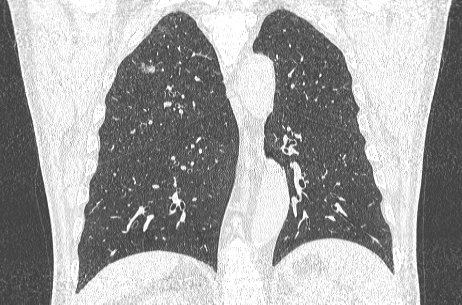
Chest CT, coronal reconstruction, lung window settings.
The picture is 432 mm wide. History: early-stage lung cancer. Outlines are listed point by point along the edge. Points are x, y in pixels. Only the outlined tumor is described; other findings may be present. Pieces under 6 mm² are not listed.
Description: A nodule is seen in the upper right lung, surrounded by aerated lung; it measures about 18 by 14 mm here. Outline: 142,63 151,63 156,68 156,73 153,75 152,74 151,75 147,74 143,75 141,73 141,71 139,70 139,67 141,66.
IMPRESSION: In keeping with the known early-stage lung cancer.